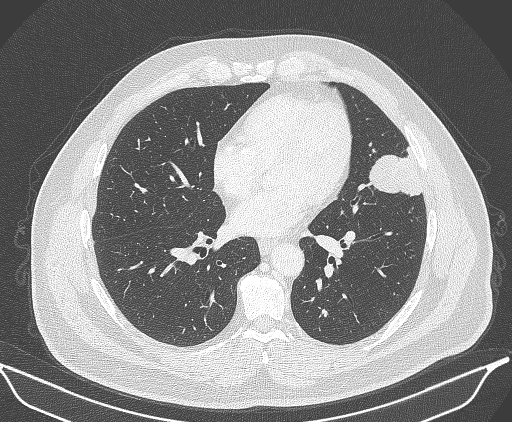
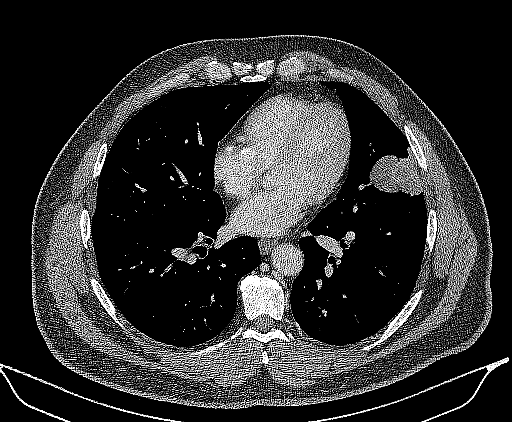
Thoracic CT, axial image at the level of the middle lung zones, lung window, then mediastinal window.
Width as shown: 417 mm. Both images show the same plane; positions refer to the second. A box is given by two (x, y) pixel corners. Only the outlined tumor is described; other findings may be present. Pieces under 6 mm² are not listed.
On this image: A solid mass is seen in the mid left lung; it measures about 46 x 41 mm here. It has a median CT number of about 20 HU. Its bounding box is (369, 149)-(422, 195).
IMPRESSION: Suspicious for primary lung cancer.